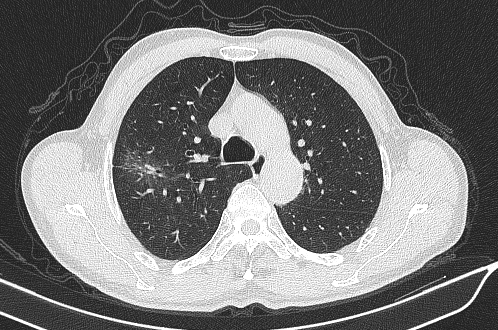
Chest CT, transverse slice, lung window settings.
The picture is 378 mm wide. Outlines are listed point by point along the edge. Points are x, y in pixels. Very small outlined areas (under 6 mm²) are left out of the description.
{"findings": "This slice shows a lesion in the upper right lung, surrounded by aerated lung, about 2.7 x 1.8 cm.", "position": "Its outline runs through 132,150 135,151 136,155 141,160 145,162 148,160 150,163 158,167 158,170 153,177 144,173 144,176 140,178 138,175 142,172 141,170 137,169 133,172 127,166 126,159.", "impression": "Primary lung cancer should be considered."}